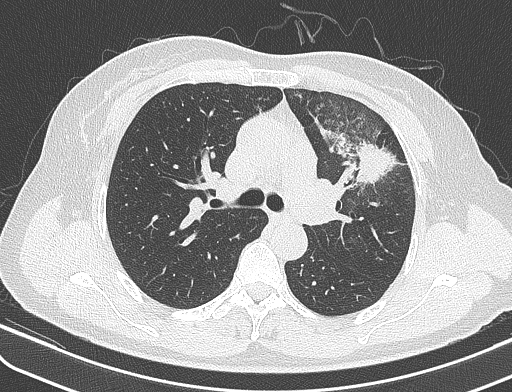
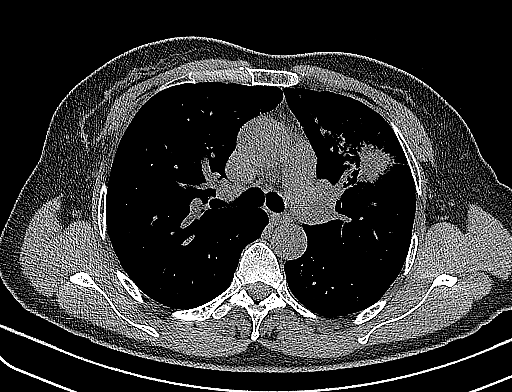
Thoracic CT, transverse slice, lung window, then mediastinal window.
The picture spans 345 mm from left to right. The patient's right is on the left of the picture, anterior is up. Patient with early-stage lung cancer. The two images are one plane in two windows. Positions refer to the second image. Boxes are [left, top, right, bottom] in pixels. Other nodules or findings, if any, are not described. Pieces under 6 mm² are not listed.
Description: A solid mass is seen in the left lung, surrounded by aerated lung; it measures about 3.2 x 2.9 cm here. It has a median density of about 10 HU. Its bounding box is [356, 142, 399, 184].
IMPRESSION: In keeping with the known early-stage lung cancer.